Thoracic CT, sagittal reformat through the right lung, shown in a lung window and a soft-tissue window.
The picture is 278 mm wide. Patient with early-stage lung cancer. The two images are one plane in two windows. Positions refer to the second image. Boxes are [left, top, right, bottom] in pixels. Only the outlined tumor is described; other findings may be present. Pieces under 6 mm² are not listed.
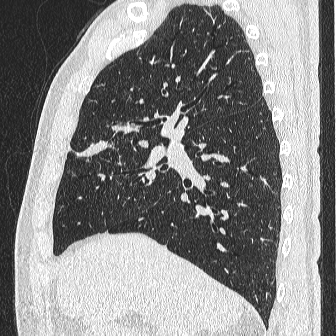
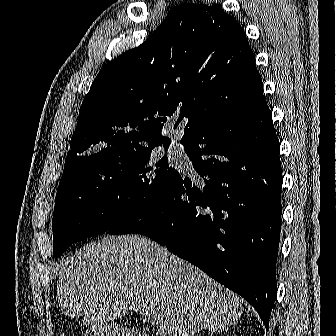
Description: Nodule in the mid right lung, surrounded by aerated lung, anteriorly, about 28 x 12 mm in this plane. Location on the image: [80, 140, 110, 155].
IMPRESSION: This is the known early-stage lung cancer.